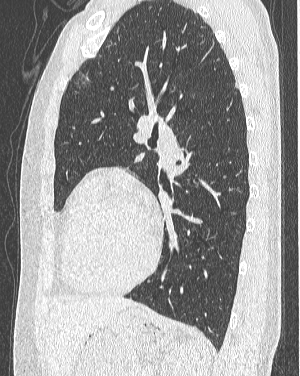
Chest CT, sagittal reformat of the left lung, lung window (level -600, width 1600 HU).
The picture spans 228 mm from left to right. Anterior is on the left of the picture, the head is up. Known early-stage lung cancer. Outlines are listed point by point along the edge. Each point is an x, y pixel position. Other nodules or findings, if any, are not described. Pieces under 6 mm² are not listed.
{"findings": "A pure ground-glass nodule is seen in the upper left lung, surrounded by aerated lung, toward the front; it measures about 13 x 13 mm here.", "position": "80,72 85,72 87,78 90,80 90,85 76,86 77,75 79,75.", "impression": "This is the known early-stage lung cancer."}